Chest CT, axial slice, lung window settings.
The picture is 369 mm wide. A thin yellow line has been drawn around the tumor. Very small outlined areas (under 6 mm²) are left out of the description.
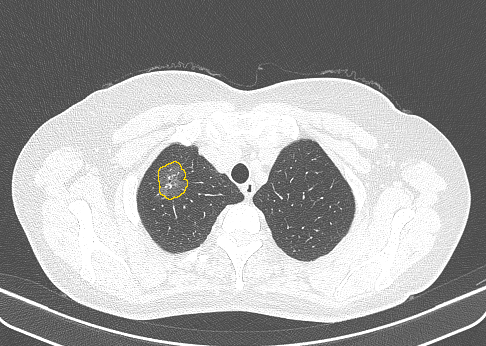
Findings: There is a lesion in the upper right lung, surrounded by aerated lung, measuring about 28 by 23 mm on this slice.
Impression: Suspicious for primary lung cancer.